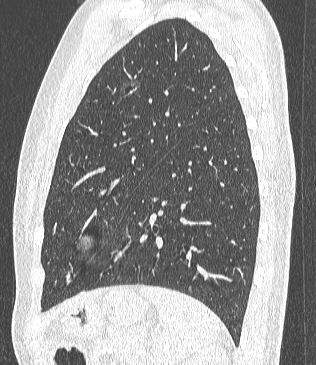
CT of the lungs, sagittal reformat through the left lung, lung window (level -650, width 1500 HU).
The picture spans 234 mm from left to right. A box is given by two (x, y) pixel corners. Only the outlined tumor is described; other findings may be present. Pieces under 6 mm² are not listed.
There is a nodule within the upper left lung, with aerated lung around it, measuring about 17 by 13 mm on this plane. Its bounding box is (121, 78)-(138, 94). Concerning for primary lung cancer.